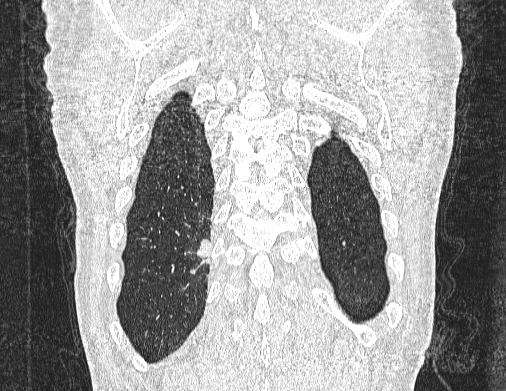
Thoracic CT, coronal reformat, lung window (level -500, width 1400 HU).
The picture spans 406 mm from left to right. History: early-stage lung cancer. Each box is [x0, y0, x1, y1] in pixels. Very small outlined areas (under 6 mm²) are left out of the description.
There is a lesion in the lower right lung, measuring about 2.2 x 1.3 cm on this plane. Only the margin of the tumor lies in this plane. Location on the image: [196, 237, 211, 263].